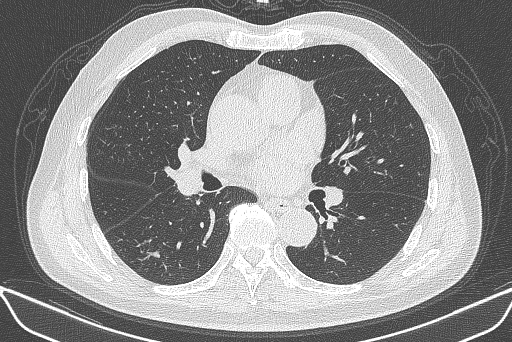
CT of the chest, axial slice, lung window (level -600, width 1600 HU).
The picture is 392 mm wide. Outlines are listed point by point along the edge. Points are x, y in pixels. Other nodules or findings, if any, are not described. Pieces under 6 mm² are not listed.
- Findings: Nodule in the mid right lung, surrounded by aerated lung, posteriorly, about 9 by 7 mm in this plane. This slice lies near the lower end of the tumor.
- Position: 164,263 166,264 168,271 162,274 160,271 164,268 162,267 162,264.